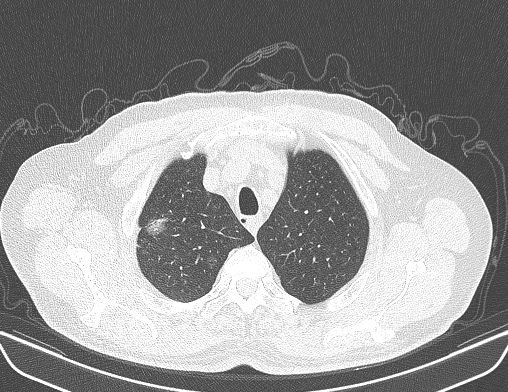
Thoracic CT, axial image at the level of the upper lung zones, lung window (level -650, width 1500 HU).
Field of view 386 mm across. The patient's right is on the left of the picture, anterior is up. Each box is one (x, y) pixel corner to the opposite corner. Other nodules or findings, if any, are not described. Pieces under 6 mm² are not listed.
{"findings": "A lesion is seen in the upper right lung, surrounded by aerated lung; it measures about 20 by 14 mm here. This slice lies near the upper end of the tumor.", "position": "(146, 218) to (168, 236)."}